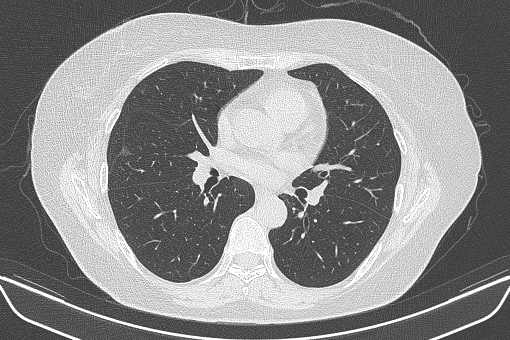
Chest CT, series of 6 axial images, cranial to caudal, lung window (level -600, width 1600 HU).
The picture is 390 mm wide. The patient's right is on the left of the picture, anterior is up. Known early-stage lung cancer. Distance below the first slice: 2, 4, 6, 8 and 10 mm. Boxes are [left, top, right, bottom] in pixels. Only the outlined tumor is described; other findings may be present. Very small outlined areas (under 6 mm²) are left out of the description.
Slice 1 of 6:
A nodule is seen within the mid right lung, with aerated lung around it; it measures about 8 x 6 mm here. The tumor is larger on the slices below. Location on the image: [121, 148, 130, 153].
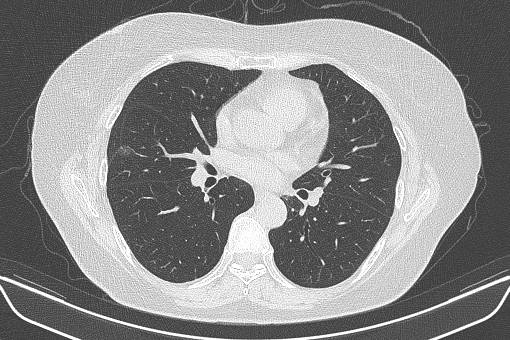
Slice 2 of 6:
The nodule measures about 14 x 8 mm here. This slice lies near the upper end of the tumor. Position: [116, 146, 132, 154].
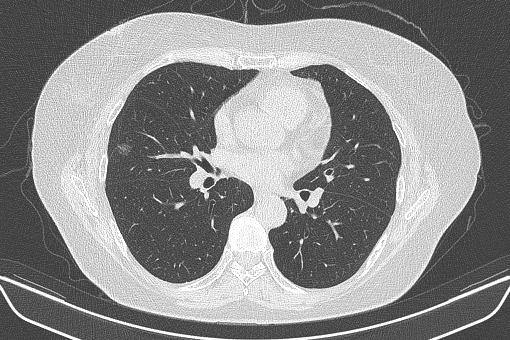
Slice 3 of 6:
The nodule measures about 16 x 14 mm here.
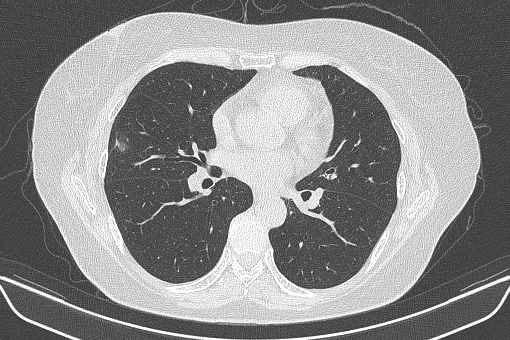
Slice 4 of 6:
At this level it is about 20 x 16 mm.
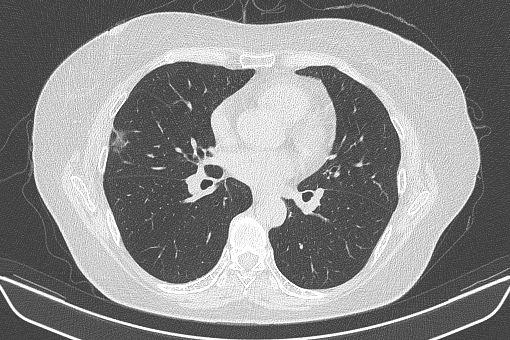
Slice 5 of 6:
This slice shows a nodule in the mid right lung, about 22 x 16 mm.
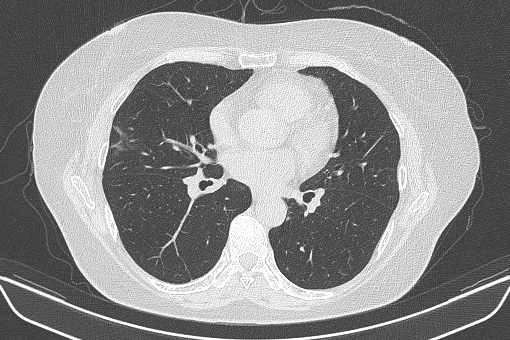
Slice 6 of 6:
The nodule measures about 2.0 x 1.7 cm here.
IMPRESSION: The nodule measures 2.2 x 1.6 cm at its widest and spans 20 mm craniocaudally. This is the known early-stage lung cancer.